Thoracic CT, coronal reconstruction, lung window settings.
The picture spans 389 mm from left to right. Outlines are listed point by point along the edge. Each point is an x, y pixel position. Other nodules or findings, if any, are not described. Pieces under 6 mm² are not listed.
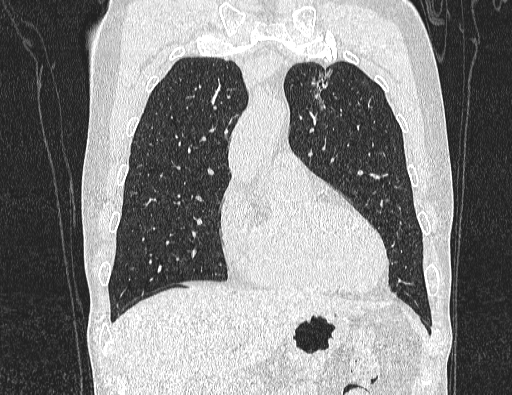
Nodule in the upper left lung, surrounded by aerated lung, about 35 by 16 mm in this plane. Its outline runs through 323,68 328,68 330,70 330,77 329,85 327,89 323,91 322,99 324,100 324,107 321,108 321,112 320,108 315,106 314,88 309,87 309,82 311,79 314,79 315,76 318,75 318,71 322,70. Concerning for primary lung cancer.